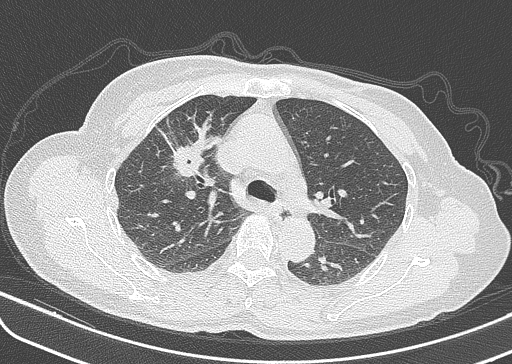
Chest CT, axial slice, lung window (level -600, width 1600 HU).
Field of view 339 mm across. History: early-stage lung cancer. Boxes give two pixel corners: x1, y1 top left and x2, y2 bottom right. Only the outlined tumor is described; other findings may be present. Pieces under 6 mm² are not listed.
Findings: This slice shows a solid mass within the right lung, about 31 x 25 mm. Location on the image: x1=172 y1=135 x2=205 y2=176.
IMPRESSION: In keeping with the known early-stage lung cancer.